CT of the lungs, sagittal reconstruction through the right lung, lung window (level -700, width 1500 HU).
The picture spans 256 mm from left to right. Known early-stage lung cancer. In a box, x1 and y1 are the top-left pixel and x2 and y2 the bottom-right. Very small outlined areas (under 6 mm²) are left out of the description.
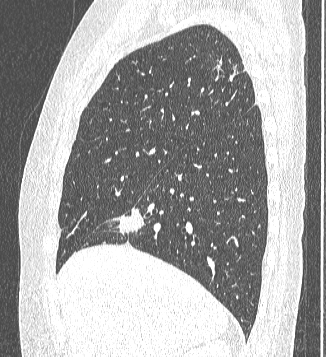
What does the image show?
This plane shows a solid nodule in the lower right lung, surrounded by aerated lung, about 2.5 x 1.9 cm. This is the known early-stage lung cancer.
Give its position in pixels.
Its bounding box is x1=119 y1=208 x2=143 y2=235.